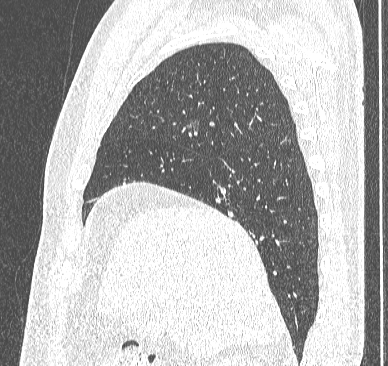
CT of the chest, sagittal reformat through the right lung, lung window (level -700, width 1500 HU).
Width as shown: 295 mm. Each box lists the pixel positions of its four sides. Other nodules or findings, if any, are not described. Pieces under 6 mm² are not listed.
- Findings: A pure ground-glass nodule is seen within the right lung, with aerated lung around it; it measures about 12 by 10 mm here.
- Position: left=186, top=118, right=199, bottom=132.
- Impression: Concerning for primary lung cancer.